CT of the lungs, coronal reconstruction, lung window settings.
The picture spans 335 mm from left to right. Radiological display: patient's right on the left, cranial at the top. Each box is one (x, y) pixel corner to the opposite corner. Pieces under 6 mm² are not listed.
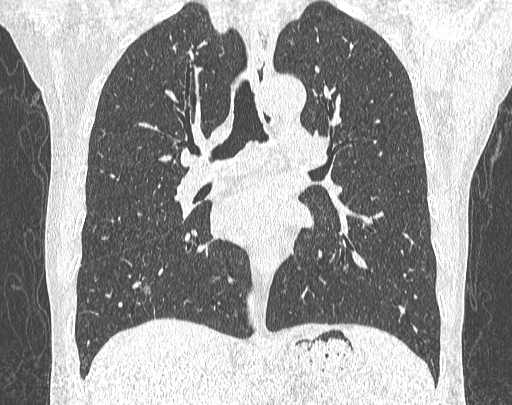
- Findings: A nodule is seen in the lower right lung, surrounded by aerated lung; it measures about 11 by 8 mm here. This plane passes near the tumor's edge.
- Position: It lies within (143, 283) to (151, 297).